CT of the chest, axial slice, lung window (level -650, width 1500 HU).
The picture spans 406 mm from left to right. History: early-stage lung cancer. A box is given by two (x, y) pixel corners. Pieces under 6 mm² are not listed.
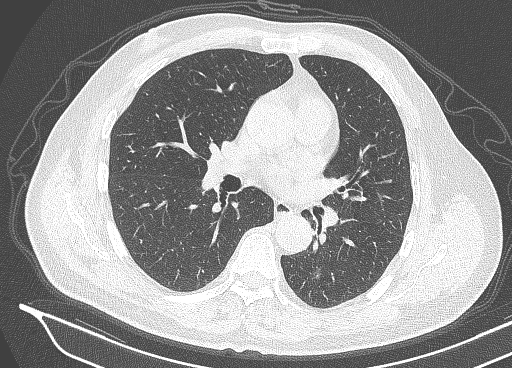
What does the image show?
There is a nodule in the left lung, surrounded by aerated lung, toward the back, measuring about 11 x 9 mm on this slice. In keeping with the known early-stage lung cancer.
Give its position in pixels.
Location on the image: (312, 269)-(324, 278).